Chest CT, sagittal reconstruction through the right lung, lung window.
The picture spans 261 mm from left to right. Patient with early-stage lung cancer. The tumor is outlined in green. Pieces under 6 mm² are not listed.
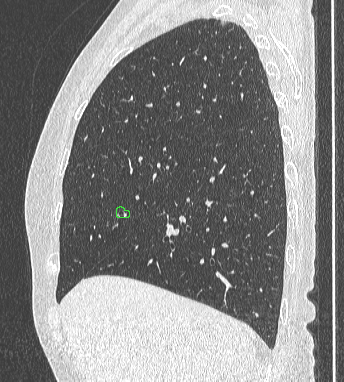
Description: A nodule is seen within the right lung, with aerated lung around it; it measures about 10 by 8 mm here. This plane passes near the tumor's edge.